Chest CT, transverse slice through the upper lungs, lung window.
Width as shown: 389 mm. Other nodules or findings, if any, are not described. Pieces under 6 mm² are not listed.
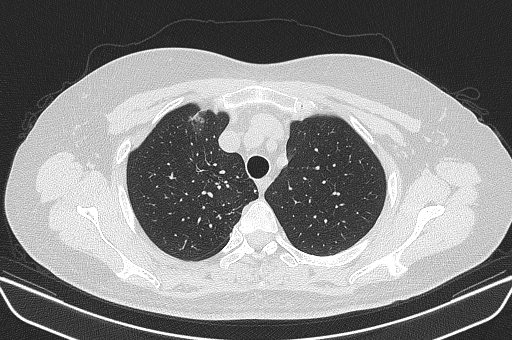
On this image: There is a nodule within the upper right lung, with aerated lung around it, anteriorly, measuring about 18 by 14 mm on this slice.
IMPRESSION: Concerning for primary lung cancer.